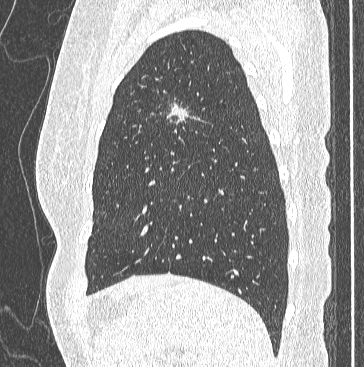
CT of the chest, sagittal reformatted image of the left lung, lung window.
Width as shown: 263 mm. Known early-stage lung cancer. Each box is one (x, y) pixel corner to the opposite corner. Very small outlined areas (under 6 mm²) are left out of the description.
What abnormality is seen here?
There is a nodule within the left lung, with aerated lung around it, measuring about 2.0 x 1.7 cm on this plane. In keeping with the known early-stage lung cancer.
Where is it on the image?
It lies within (167, 100) to (191, 124).